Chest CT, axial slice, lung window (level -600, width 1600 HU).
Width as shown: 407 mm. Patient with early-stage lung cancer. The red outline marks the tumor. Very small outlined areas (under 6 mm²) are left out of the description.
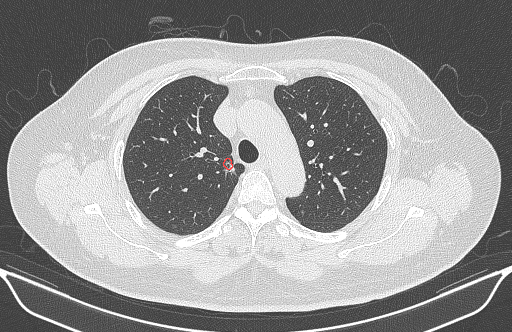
This slice shows a nodule within the upper right lung, about 8 x 6 mm. The tumor is larger on the slices above.